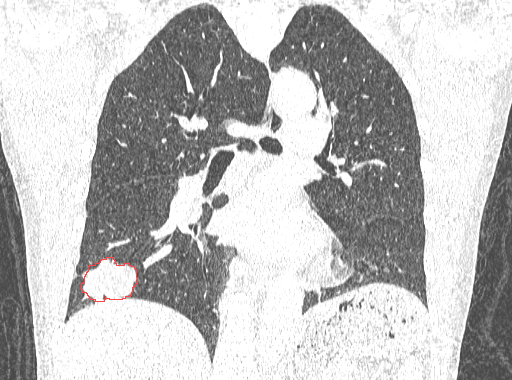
Chest CT, coronal reformatted image, lung window (level -700, width 1500 HU).
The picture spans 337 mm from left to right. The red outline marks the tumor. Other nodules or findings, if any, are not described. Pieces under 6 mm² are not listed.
Findings: Solid mass within the lower right lung, about 3.8 x 2.9 cm in this plane.
Impression: Primary lung cancer should be considered.